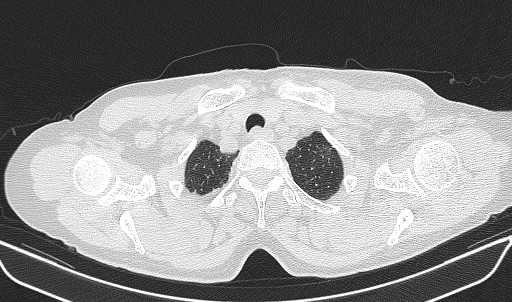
CT of the lungs, axial slice at the level of the upper lung zones, lung window settings.
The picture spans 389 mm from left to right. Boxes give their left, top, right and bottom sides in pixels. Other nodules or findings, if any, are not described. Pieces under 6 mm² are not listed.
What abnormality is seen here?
There is a nodule within the upper left lung, measuring about 11 x 7 mm on this slice. This slice lies near the upper end of the tumor.
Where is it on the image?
It lies within left=326, top=147, right=335, bottom=160.